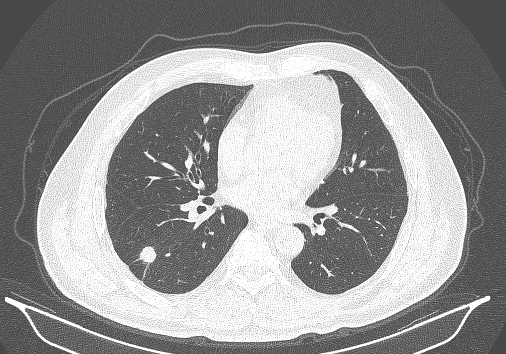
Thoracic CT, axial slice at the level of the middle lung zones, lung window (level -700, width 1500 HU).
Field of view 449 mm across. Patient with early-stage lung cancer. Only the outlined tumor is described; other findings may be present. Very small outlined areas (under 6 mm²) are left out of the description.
- Findings: There is a solid nodule in the mid right lung, surrounded by aerated lung, posteriorly, measuring about 17 x 16 mm on this slice.
- Impression: In keeping with the known early-stage lung cancer.